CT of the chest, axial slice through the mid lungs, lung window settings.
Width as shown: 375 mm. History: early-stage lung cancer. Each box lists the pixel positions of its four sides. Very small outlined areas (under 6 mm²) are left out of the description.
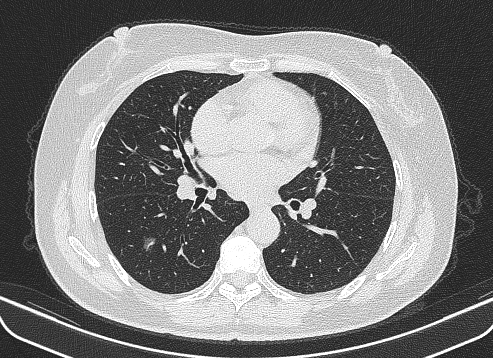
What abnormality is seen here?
The outlined tumor is cut in two separate parts on this slice. The tumor lies within the mid right lung, with aerated lung around it, posteriorly. Part 1 measures about 13 x 12 mm. Part 2 measures about 4 x 3 mm. In keeping with the known early-stage lung cancer.
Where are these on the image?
Part 1. Its bounding box is left=143, top=237, right=156, bottom=251. Part 2. Position: left=158, top=241, right=161, bottom=244.